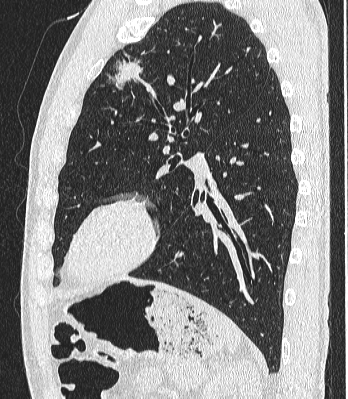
Chest CT, sagittal reformat through the left lung, lung window (level -500, width 1400 HU).
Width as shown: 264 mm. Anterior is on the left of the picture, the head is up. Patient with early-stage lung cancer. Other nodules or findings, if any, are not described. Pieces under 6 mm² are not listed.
{"findings": "This plane shows a nodule in the upper left lung, surrounded by aerated lung, anteriorly, about 30 by 24 mm.", "impression": "This is the known early-stage lung cancer."}